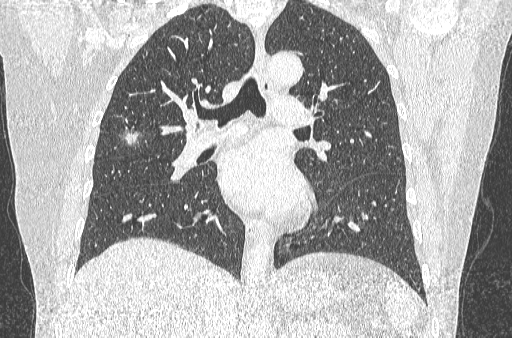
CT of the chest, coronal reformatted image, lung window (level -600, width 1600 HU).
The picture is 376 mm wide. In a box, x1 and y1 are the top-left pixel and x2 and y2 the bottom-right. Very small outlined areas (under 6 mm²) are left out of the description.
This plane shows a nodule in the mid right lung, surrounded by aerated lung, about 20 by 19 mm. Position: x1=119 y1=129 x2=143 y2=146. Suspicious for primary lung cancer.